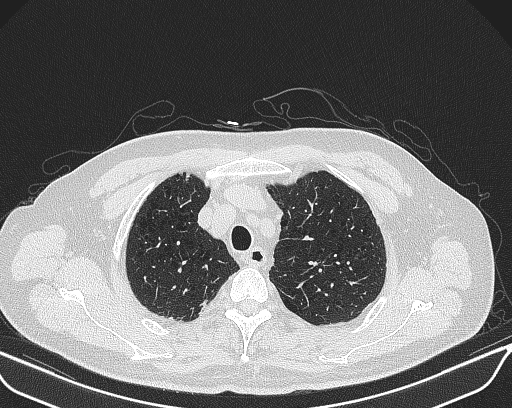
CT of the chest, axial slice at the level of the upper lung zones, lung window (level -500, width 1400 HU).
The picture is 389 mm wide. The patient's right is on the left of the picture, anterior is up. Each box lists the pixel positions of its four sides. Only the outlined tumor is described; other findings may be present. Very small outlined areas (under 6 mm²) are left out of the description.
FINDINGS: Nodule within the upper left lung, with aerated lung around it, about 6 by 6 mm in this plane. This slice lies near the upper end of the tumor. Location on the image: left=355, top=254, right=361, bottom=259.